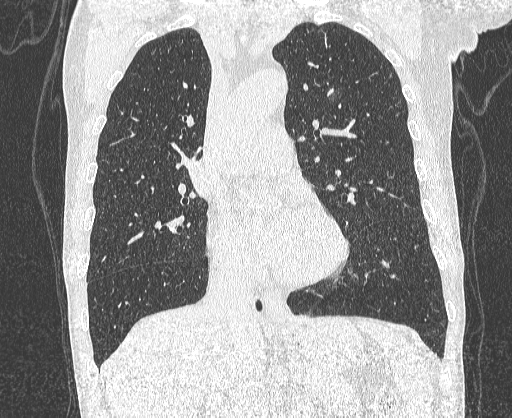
Thoracic CT, coronal reformat, lung window settings.
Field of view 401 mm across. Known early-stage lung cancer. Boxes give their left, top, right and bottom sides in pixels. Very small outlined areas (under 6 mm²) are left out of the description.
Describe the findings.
This plane shows a pure ground-glass nodule within the upper left lung, with aerated lung around it, about 20 by 17 mm. This is the known early-stage lung cancer.
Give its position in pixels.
Its bounding box is left=325, top=83, right=344, bottom=104.